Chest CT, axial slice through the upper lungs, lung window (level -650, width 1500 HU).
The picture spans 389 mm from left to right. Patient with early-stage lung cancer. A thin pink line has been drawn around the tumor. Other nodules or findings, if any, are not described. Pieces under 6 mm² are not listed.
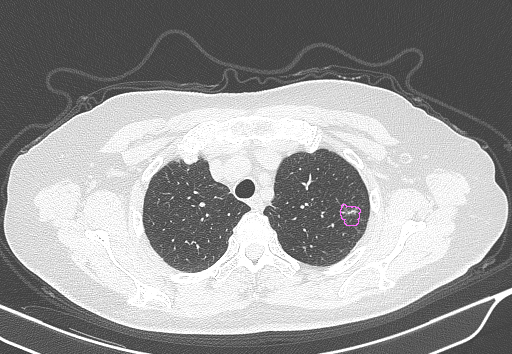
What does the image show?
There is a nodule within the upper left lung, with aerated lung around it, measuring about 18 by 15 mm on this slice. In keeping with the known early-stage lung cancer.